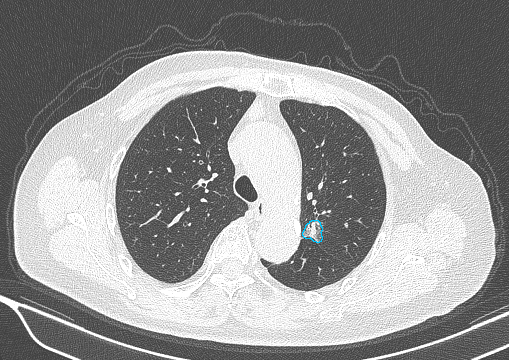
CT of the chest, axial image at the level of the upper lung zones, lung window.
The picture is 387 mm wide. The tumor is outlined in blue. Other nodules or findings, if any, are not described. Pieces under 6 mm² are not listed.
FINDINGS: There is a nodule within the upper left lung, with aerated lung around it, posteriorly, measuring about 17 by 15 mm on this slice.
Summary: Primary lung cancer should be considered.